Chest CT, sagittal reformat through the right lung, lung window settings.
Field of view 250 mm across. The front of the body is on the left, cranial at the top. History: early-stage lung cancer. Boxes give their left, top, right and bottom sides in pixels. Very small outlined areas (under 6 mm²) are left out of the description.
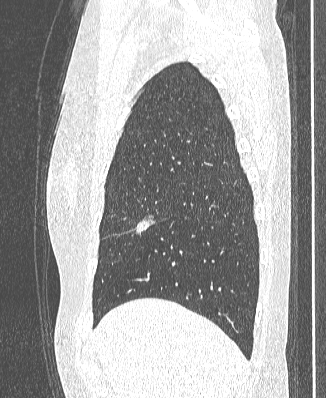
FINDINGS: There is a nodule within the lower right lung, with aerated lung around it, measuring about 22 x 14 mm on this plane. Its bounding box is left=134, top=213, right=155, bottom=235.
Summary: This is the known early-stage lung cancer.